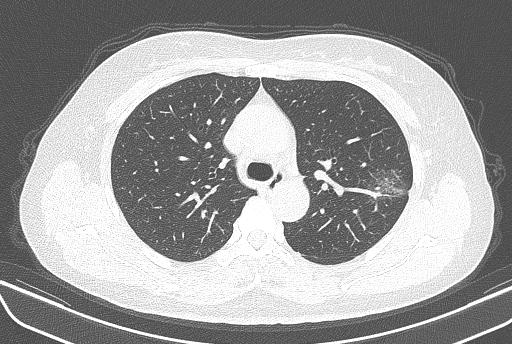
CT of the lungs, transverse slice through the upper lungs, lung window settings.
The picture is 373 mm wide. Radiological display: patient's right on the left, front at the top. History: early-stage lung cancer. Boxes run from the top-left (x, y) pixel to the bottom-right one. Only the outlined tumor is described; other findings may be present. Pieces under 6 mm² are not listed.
Description: Mass in the upper left lung, surrounded by aerated lung, about 34 by 26 mm in this plane. Its bounding box is (367, 169) to (404, 207).
Impression: This is the known early-stage lung cancer.